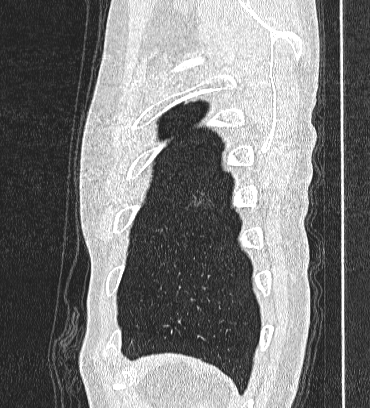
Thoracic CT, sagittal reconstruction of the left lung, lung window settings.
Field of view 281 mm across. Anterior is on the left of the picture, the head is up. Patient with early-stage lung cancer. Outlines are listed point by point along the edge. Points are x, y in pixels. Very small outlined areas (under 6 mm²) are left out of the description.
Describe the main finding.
Pure ground-glass nodule within the mid left lung, with aerated lung around it, about 18 by 15 mm in this plane. This is the known early-stage lung cancer.
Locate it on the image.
Its edge follows (201, 188) (206, 188) (207, 190) (210, 190) (210, 196) (212, 199) (212, 202) (207, 202) (204, 204) (192, 204) (191, 203) (192, 193) (195, 193).